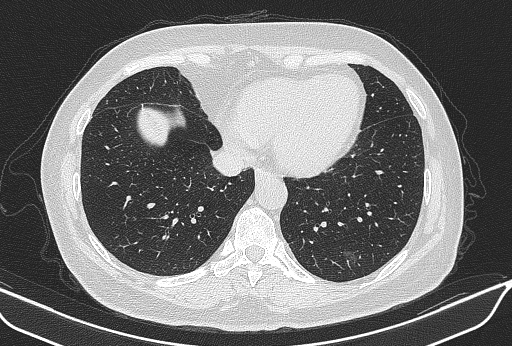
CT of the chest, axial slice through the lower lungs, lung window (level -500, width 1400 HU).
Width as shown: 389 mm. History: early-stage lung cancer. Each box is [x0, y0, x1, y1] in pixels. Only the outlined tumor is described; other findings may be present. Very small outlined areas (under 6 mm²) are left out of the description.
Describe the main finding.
Nodule within the lower left lung, with aerated lung around it, toward the back, about 1.5 x 1.3 cm in this plane. The tumor is larger on the slices above.
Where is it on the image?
Location on the image: [341, 250, 359, 264].